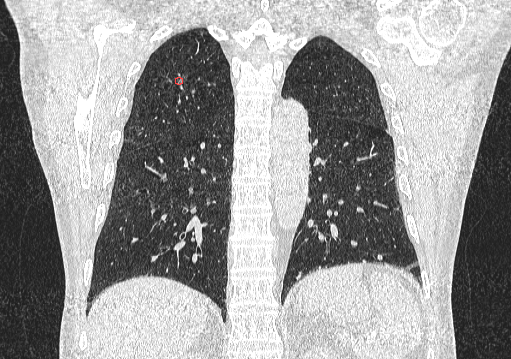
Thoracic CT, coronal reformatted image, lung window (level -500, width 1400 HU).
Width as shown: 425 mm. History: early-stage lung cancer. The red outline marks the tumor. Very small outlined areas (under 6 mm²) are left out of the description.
Description: There is a nodule within the upper right lung, with aerated lung around it, measuring about 6 x 5 mm on this plane. This plane passes near the tumor's edge.